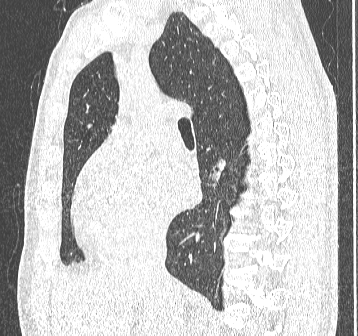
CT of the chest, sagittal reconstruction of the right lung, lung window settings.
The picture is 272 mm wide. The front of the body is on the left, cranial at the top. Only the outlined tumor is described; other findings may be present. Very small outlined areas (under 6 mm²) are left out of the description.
Nodule within the mid right lung, about 23 by 13 mm in this plane. This plane passes near the tumor's edge.